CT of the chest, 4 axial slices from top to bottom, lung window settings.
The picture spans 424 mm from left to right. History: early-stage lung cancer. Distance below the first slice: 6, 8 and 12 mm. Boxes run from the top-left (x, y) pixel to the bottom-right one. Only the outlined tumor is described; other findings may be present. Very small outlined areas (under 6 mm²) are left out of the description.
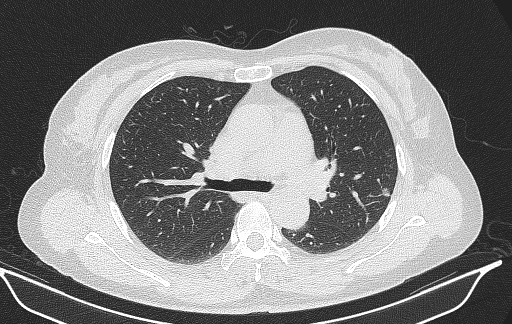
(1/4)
A nodule is seen in the left lung; it measures about 10 by 9 mm here. Location on the image: (380, 187) to (389, 197).
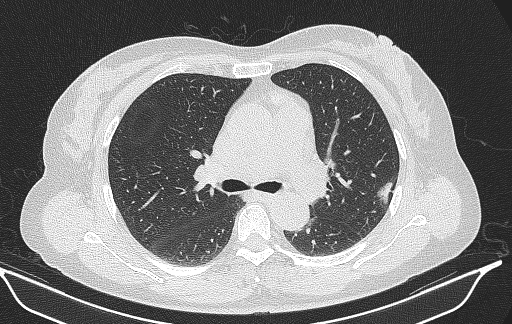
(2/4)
A solid nodule is seen in the left lung; it measures about 20 by 14 mm here. Location on the image: (378, 183) to (393, 205).
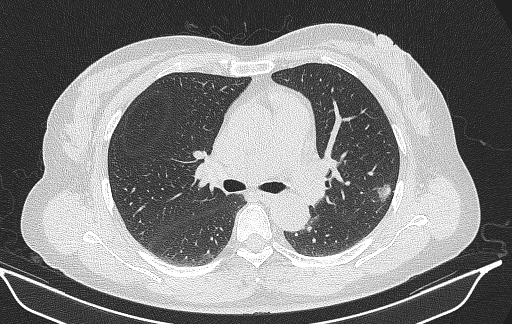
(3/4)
At this level it is about 18 x 14 mm. It lies within (377, 182) to (393, 202).
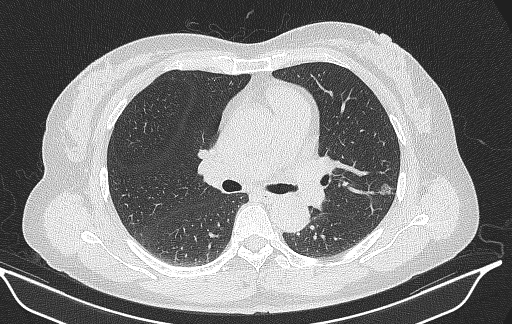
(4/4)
Nodule within the mid left lung, with aerated lung around it, about 14 by 12 mm in this plane. Its bounding box is (379, 182) to (392, 197).
Summary: Solid nodule measuring 20 x 14 mm on its widest slice and 20 mm from top to bottom, volume about 2 mL. In keeping with the known early-stage lung cancer.